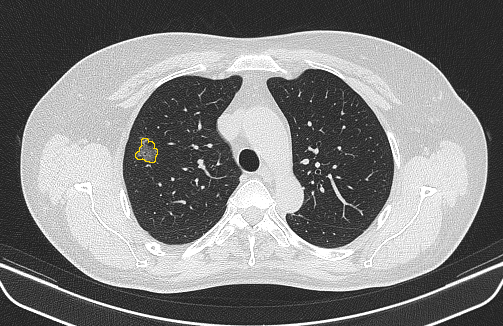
CT of the lungs, axial image, lung window.
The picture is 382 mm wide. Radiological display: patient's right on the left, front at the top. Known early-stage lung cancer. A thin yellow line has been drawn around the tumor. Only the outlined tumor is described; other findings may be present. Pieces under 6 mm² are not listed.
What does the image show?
There is a nodule within the right lung, with aerated lung around it, measuring about 19 by 16 mm on this slice. In keeping with the known early-stage lung cancer.